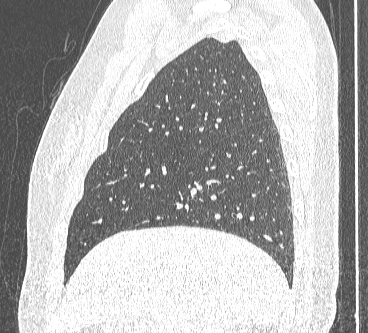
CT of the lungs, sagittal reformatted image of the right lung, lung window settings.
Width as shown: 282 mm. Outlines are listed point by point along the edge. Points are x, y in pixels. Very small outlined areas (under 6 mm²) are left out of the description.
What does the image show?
A nodule is seen within the upper right lung, with aerated lung around it; it measures about 9 x 6 mm here. Primary lung cancer should be considered.
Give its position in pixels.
Outline: 216,73 218,73 222,78 221,83 216,84 215,77.